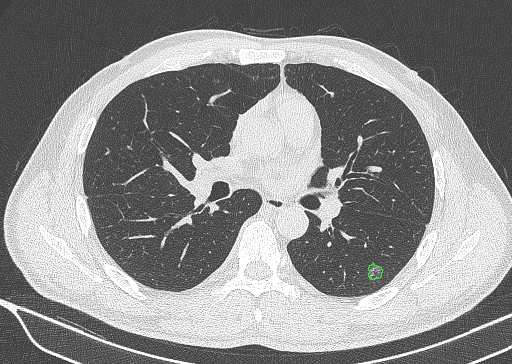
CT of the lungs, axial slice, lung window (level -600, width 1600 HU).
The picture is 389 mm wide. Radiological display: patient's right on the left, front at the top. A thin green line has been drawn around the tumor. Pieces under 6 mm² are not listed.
Nodule in the mid left lung, surrounded by aerated lung, posteriorly, about 11 x 11 mm in this plane. Primary lung cancer should be considered.